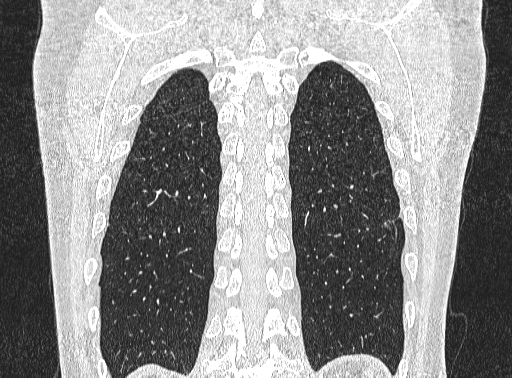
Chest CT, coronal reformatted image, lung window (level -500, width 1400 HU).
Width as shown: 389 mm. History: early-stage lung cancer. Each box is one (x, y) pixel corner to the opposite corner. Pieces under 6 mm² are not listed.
FINDINGS: The outlined tumor is cut in two separate parts on this plane. The tumor lies within the left lung, with aerated lung around it. Part 1 measures about 9 by 8 mm. Part 2 measures about 5 by 3 mm. This plane passes near the tumor's edge. Part 1. It lies within (384, 218) to (394, 228). Part 2. Position: (389, 209) to (392, 215).